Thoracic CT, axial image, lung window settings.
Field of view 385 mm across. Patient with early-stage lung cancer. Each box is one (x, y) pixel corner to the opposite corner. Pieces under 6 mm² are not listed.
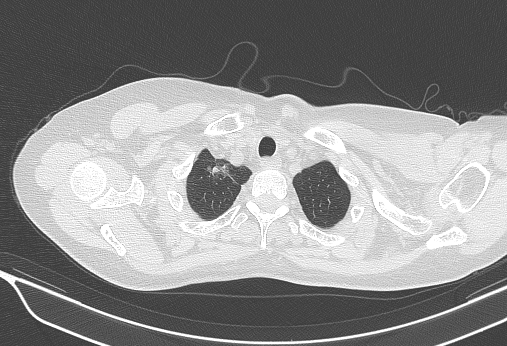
FINDINGS: There is a nodule in the upper right lung, measuring about 18 x 13 mm on this slice. Position: (207, 162) to (229, 177).
Conclusion: In keeping with the known early-stage lung cancer.